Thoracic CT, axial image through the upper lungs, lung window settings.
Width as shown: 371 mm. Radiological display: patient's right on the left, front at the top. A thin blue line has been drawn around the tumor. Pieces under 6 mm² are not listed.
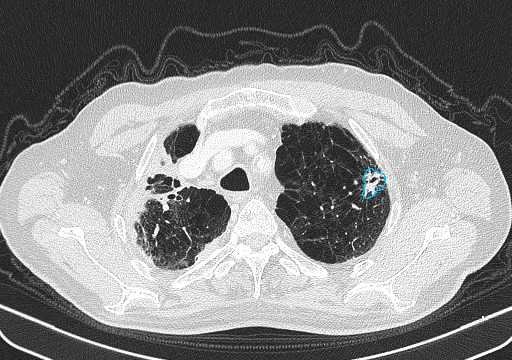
There is a solid nodule in the upper left lung, measuring about 21 x 16 mm on this slice. Primary lung cancer should be considered.